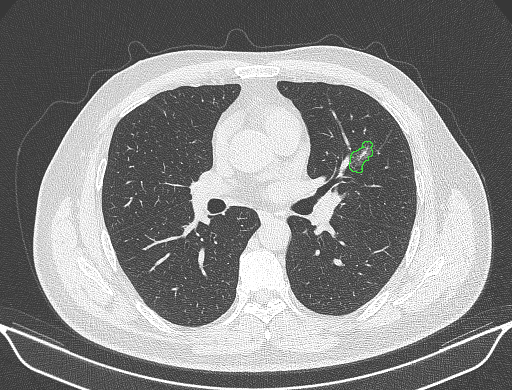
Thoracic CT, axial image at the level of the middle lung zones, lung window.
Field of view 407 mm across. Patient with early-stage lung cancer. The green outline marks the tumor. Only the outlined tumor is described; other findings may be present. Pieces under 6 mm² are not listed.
- Findings: Nodule within the mid left lung, with aerated lung around it, about 26 x 14 mm in this plane.
- Impression: This is the known early-stage lung cancer.